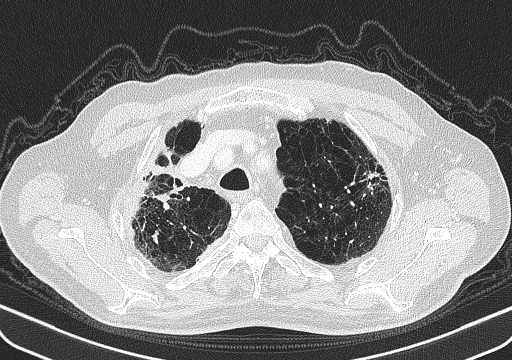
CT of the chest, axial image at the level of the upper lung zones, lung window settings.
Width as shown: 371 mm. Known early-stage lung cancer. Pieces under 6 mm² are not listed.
- Findings: There is a solid nodule within the upper left lung, with aerated lung around it, measuring about 20 x 13 mm on this slice.
- Impression: In keeping with the known early-stage lung cancer.